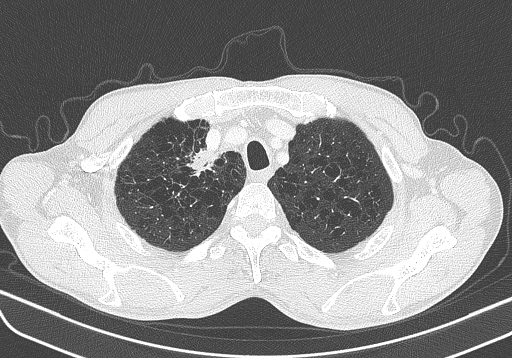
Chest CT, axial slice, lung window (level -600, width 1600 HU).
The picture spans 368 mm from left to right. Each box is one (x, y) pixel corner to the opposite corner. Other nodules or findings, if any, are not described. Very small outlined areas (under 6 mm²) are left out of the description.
A solid nodule is seen in the upper right lung; it measures about 21 x 18 mm here. It lies within (190, 149) to (215, 176). Concerning for primary lung cancer.